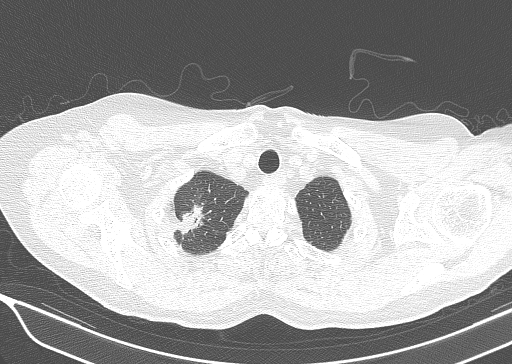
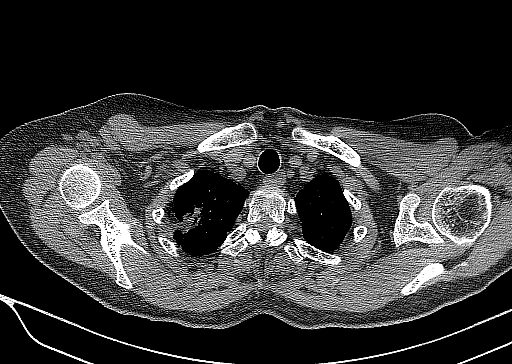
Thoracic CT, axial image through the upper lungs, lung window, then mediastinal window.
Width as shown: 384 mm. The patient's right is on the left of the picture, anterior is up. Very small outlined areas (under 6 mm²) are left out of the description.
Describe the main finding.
There is a lesion in the upper right lung, measuring about 2.9 x 2.5 cm on this slice. Concerning for primary lung cancer.